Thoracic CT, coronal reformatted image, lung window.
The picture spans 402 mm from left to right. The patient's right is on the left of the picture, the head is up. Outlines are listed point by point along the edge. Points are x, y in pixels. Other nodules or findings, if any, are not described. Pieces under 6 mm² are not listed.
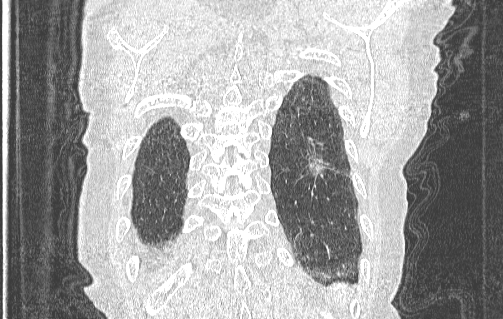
- Findings: This plane shows a nodule within the left lung, with aerated lung around it, about 22 by 16 mm.
- Position: (307, 156) (312, 156) (313, 158) (316, 159) (324, 158) (329, 169) (328, 171) (324, 172) (323, 177) (319, 177) (310, 171) (309, 163) (307, 162).
- Impression: Primary lung cancer should be considered.